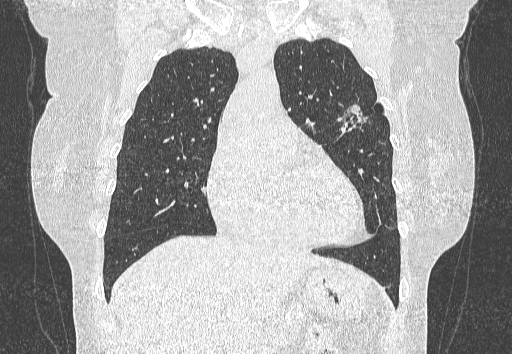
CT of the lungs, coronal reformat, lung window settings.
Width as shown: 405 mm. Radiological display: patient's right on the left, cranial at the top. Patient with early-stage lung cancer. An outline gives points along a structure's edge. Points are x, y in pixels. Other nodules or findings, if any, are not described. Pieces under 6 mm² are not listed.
{"findings": "Lesion in the mid left lung, surrounded by aerated lung, about 27 by 20 mm in this plane.", "position": "Its outline runs through (356, 104) (359, 106) (359, 109) (361, 112) (367, 116) (367, 120) (361, 126) (360, 129) (348, 130) (347, 133) (342, 133) (344, 120) (343, 113) (346, 112) (348, 107).", "impression": "This is the known early-stage lung cancer."}